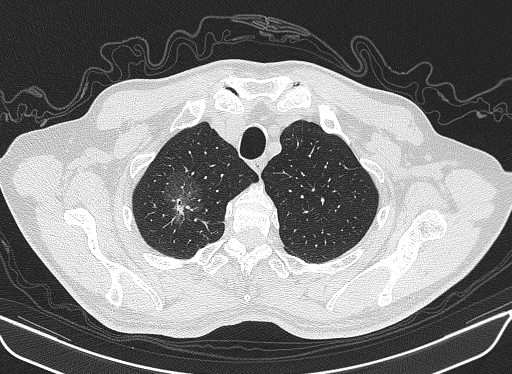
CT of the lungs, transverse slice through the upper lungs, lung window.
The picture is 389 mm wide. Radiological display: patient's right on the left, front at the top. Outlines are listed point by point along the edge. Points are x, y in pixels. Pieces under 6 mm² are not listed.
Mass within the upper right lung, with aerated lung around it, about 4.1 x 3.4 cm in this plane. Outline: 175,173 177,174 186,173 195,179 197,184 201,188 202,192 201,197 203,200 202,205 194,212 193,218 179,225 174,224 172,221 164,216 160,203 161,192 165,184 173,178 172,176. Primary lung cancer should be considered.